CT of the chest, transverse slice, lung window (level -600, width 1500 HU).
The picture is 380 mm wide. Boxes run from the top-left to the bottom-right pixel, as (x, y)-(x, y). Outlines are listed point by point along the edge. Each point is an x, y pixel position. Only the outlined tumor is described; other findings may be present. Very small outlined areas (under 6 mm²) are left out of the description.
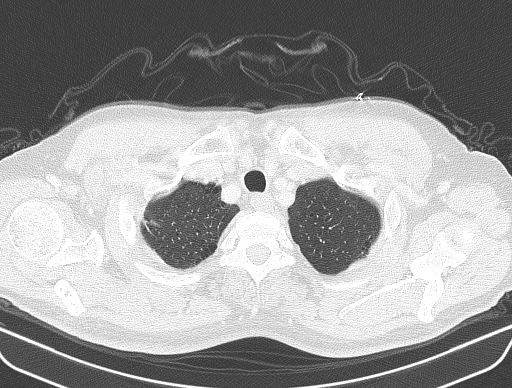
Two separate areas of tumor are outlined on this slice. The tumor lies in the upper right lung, surrounded by aerated lung. Part 1 measures about 10 by 5 mm. Part 2 measures about 8 x 2 mm. This slice lies near the upper end of the tumor. Part 1. Its outline runs through (150, 213) (153, 220) (154, 221) (155, 220) (155, 223) (153, 225) (149, 218). Part 2. Location on the image: (157, 219)-(159, 229).